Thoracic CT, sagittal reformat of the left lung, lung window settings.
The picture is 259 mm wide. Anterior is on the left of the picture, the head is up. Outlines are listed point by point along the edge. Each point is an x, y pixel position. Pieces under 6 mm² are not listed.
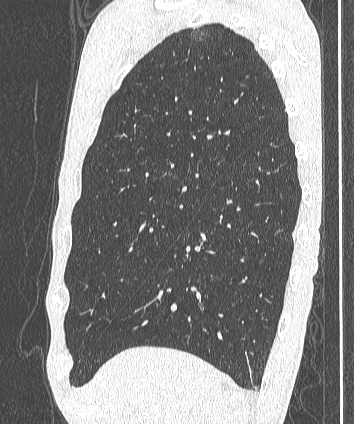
On this image: Two separate areas of tumor are outlined on this plane. The tumor lies in the upper left lung, surrounded by aerated lung. Part 1 measures about 10 by 8 mm. Part 2 measures about 7 by 5 mm. Part 1. Its outline runs through (200, 30) (201, 31) (203, 30) (204, 33) (206, 30) (208, 30) (209, 32) (208, 39) (203, 39) (203, 37) (200, 35). Part 2. Its edge follows (192, 31) (195, 31) (197, 34) (196, 39) (192, 36).
Impression: Primary lung cancer should be considered.